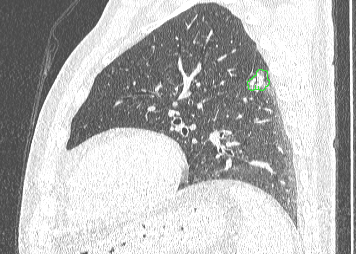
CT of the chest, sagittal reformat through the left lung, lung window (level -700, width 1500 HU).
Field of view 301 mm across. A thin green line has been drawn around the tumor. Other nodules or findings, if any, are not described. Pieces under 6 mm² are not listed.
Findings: This plane shows a solid nodule in the left lung, toward the back, about 21 x 15 mm.
Impression: Suspicious for primary lung cancer.